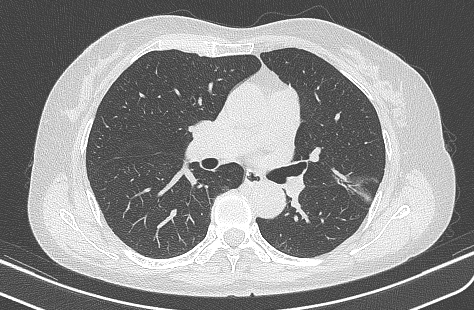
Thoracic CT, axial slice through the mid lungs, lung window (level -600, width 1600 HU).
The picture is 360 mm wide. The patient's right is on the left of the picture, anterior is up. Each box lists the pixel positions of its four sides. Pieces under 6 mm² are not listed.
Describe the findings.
Nodule in the mid left lung, surrounded by aerated lung, about 5 x 2 mm in this plane. The tumor is larger on the slices below.
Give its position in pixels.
Location on the image: left=339, top=175, right=345, bottom=177.